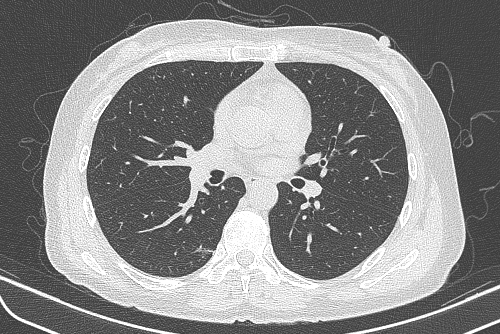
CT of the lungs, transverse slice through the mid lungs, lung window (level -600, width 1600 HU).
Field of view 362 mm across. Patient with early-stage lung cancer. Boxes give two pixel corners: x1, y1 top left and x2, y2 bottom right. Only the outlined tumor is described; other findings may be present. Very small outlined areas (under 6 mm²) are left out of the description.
On this image: There is a nodule in the mid right lung, posteriorly, measuring about 11 x 8 mm on this slice. Its bounding box is x1=197 y1=247 x2=209 y2=257.
Impression: This is the known early-stage lung cancer.